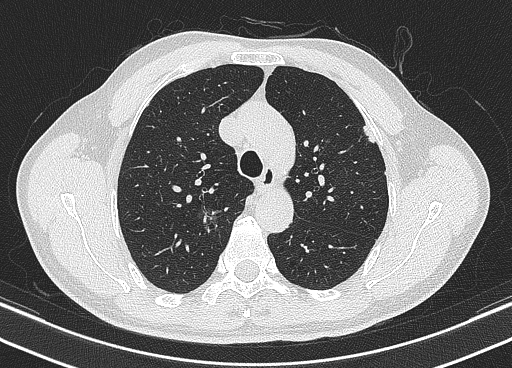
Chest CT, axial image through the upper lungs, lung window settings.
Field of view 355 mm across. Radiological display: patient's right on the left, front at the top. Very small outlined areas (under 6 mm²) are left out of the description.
- Findings: There is a nodule in the upper right lung, measuring about 2.0 x 1.6 cm on this slice.
- Impression: Concerning for primary lung cancer.